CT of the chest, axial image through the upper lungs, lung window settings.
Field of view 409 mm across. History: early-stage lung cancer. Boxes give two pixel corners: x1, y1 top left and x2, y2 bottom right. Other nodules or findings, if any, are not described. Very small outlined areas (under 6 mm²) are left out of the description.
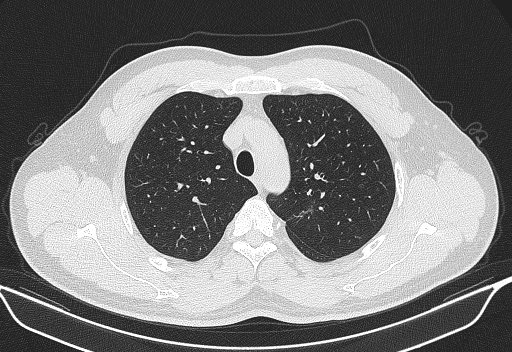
On this image: A nodule is seen in the upper left lung, surrounded by aerated lung; it measures about 13 by 8 mm here. The tumor is larger on the slices below. Location on the image: x1=302 y1=202 x2=313 y2=215.